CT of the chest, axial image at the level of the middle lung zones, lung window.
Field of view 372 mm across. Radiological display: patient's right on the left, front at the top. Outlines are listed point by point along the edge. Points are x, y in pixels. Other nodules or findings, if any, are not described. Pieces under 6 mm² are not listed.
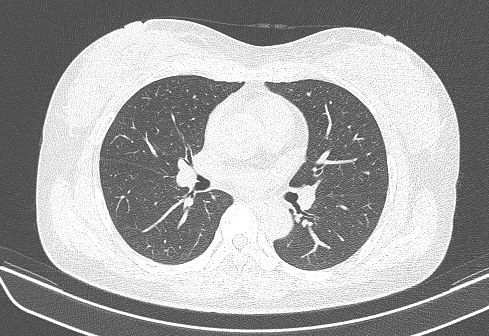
- Findings: There is a nodule in the mid right lung, measuring about 12 by 6 mm on this slice. This slice lies near the upper end of the tumor.
- Position: Its edge follows 118,131 121,134 118,136 115,133 114,134 115,137 113,139 107,136 109,133 113,132 116,133.